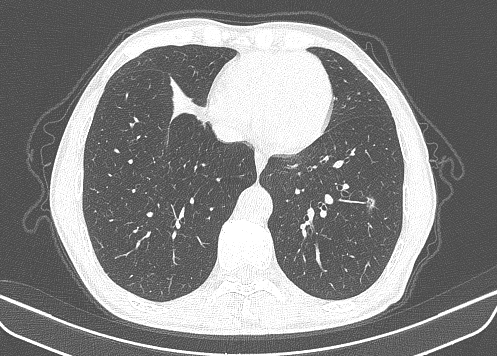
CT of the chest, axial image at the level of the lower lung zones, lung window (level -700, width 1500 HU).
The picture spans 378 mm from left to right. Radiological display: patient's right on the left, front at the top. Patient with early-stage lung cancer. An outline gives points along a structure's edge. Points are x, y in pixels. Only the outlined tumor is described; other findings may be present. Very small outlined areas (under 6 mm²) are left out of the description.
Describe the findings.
A nodule is seen within the lower left lung, with aerated lung around it; it measures about 14 by 10 mm here. This is the known early-stage lung cancer.
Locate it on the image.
Its outline runs through (367, 196) (373, 196) (376, 201) (375, 211) (372, 213) (367, 212) (366, 207) (367, 204) (365, 202).